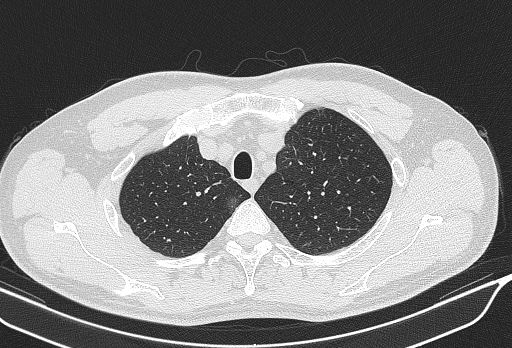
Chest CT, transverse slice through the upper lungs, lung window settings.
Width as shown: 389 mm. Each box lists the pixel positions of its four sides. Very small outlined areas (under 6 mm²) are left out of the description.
A nodule is seen in the upper right lung; it measures about 13 x 10 mm here. Position: left=226, top=198, right=238, bottom=212. Primary lung cancer should be considered.